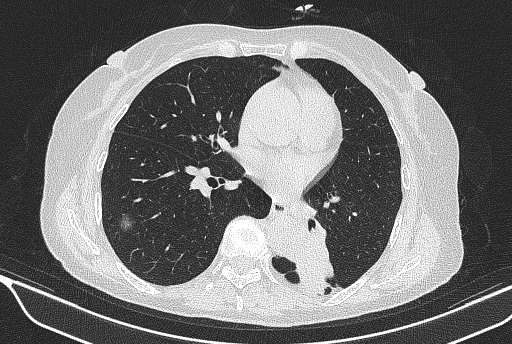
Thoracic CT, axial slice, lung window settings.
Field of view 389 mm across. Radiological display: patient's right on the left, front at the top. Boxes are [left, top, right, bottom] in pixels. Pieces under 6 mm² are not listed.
Solid mass in the left lung, toward the back, about 52 by 33 mm in this plane. Position: [289, 228, 332, 294]. Primary lung cancer should be considered.